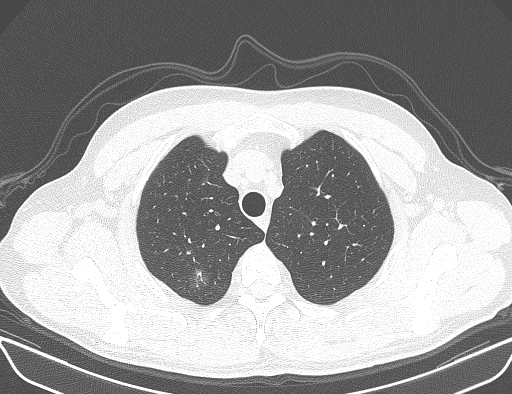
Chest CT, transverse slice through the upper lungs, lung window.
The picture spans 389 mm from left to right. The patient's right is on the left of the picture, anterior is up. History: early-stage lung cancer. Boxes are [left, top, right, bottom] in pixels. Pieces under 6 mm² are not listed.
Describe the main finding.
Nodule in the upper right lung, surrounded by aerated lung, toward the back, about 18 by 17 mm in this plane. This is the known early-stage lung cancer.
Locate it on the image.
It lies within [190, 270, 209, 290].